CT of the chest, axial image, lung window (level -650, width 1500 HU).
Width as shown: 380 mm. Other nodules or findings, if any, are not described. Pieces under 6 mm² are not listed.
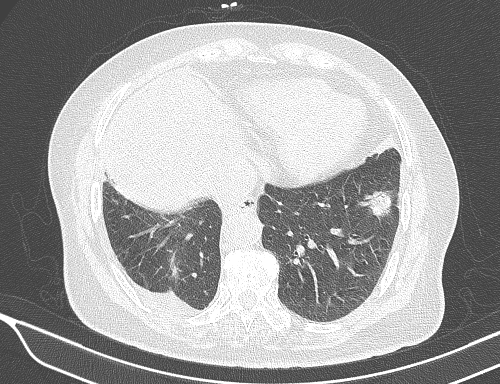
On this image: There is a solid nodule within the lower left lung, with aerated lung around it, measuring about 20 x 19 mm on this slice.
Conclusion: Suspicious for primary lung cancer.